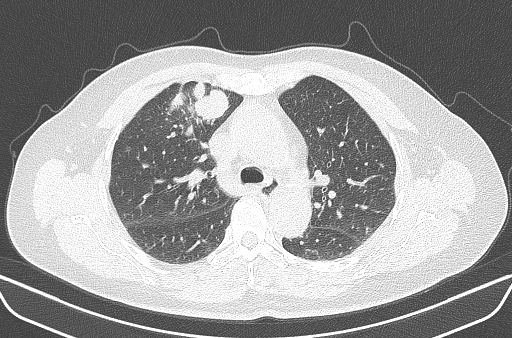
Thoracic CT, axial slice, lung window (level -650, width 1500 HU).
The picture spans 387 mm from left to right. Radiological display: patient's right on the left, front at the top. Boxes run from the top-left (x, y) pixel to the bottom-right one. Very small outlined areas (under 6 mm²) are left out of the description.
Findings: This slice shows a mass in the right lung, anteriorly, about 31 by 30 mm. It lies within (192, 83) to (227, 121).
IMPRESSION: Primary lung cancer should be considered.